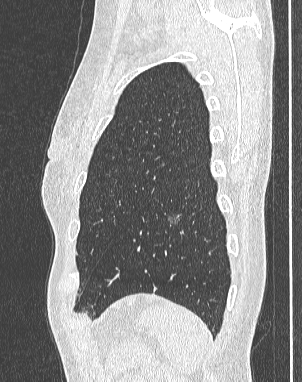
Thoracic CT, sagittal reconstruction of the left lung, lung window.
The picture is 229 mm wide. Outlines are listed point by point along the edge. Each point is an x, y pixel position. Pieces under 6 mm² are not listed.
On this image: Nodule in the lower left lung, surrounded by aerated lung, about 11 by 6 mm in this plane. This plane passes near the tumor's edge. Its edge follows 170,213 173,213 176,218 175,225 171,224 169,217.